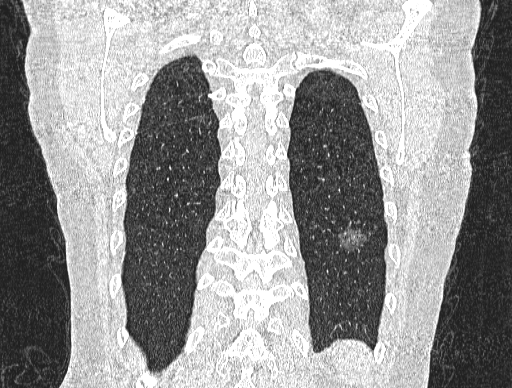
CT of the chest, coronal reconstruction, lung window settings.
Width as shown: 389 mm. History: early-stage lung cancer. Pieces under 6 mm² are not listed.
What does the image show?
There is a nodule within the lower left lung, with aerated lung around it, measuring about 26 x 20 mm on this plane. This is the known early-stage lung cancer.